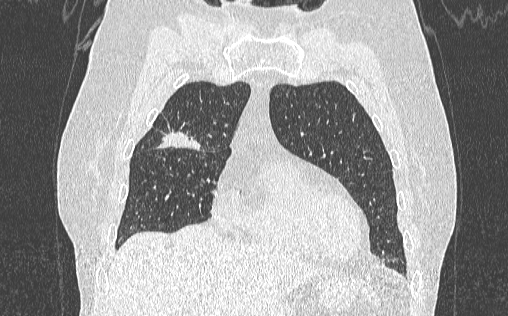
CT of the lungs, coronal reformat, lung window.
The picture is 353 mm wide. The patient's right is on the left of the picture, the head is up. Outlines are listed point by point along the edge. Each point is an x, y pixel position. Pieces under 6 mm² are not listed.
FINDINGS: There is a solid mass within the mid right lung, with aerated lung around it, measuring about 3.0 x 1.7 cm on this plane. Its edge follows 176,129 193,134 195,139 200,142 201,150 190,151 180,147 179,149 173,147 170,150 166,147 163,150 160,149 159,145 163,140 163,135 168,132 172,134.
Impression: Concerning for primary lung cancer.